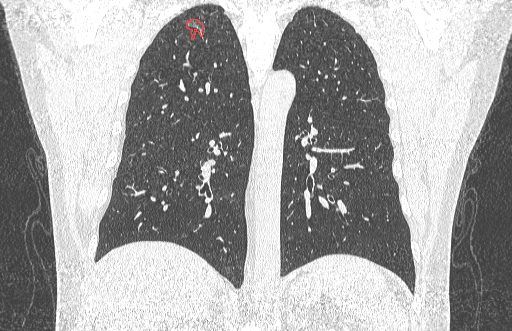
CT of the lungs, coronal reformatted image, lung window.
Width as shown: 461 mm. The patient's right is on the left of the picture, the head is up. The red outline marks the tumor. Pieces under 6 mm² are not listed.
There is a ground-glass nodule within the upper right lung, with aerated lung around it, measuring about 18 x 16 mm on this plane. Concerning for primary lung cancer.